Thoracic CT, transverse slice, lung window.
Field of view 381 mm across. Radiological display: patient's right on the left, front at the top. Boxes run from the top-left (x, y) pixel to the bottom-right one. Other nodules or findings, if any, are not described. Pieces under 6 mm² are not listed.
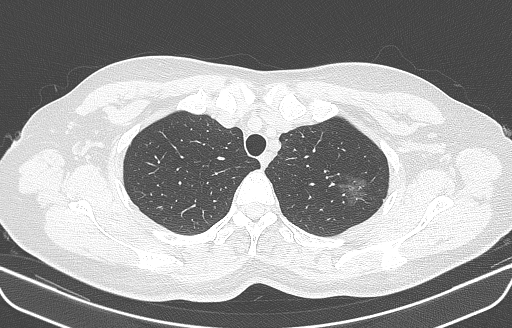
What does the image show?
There is a nodule in the upper left lung, surrounded by aerated lung, measuring about 23 by 20 mm on this slice. Suspicious for primary lung cancer.
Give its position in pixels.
Position: (340, 175) to (366, 204).